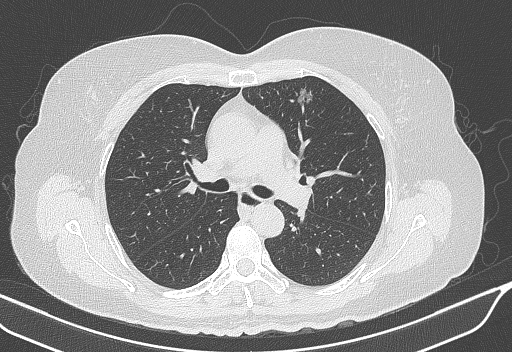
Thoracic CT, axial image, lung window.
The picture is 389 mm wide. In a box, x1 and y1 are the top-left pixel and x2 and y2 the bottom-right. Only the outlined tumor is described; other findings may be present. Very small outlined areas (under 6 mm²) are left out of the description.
- Findings: Nodule in the mid left lung, surrounded by aerated lung, anteriorly, about 13 x 11 mm in this plane.
- Position: It lies within x1=297 y1=89 x2=312 y2=104.
- Impression: Primary lung cancer should be considered.